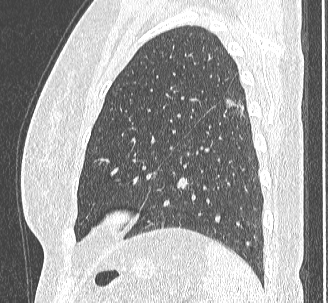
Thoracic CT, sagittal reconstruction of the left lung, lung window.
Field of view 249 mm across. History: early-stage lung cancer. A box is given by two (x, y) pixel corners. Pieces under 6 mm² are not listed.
{"findings": "This plane shows a nodule within the mid left lung, with aerated lung around it, toward the back, about 18 by 14 mm.", "position": "Its bounding box is (225, 100)-(241, 120).", "impression": "In keeping with the known early-stage lung cancer."}